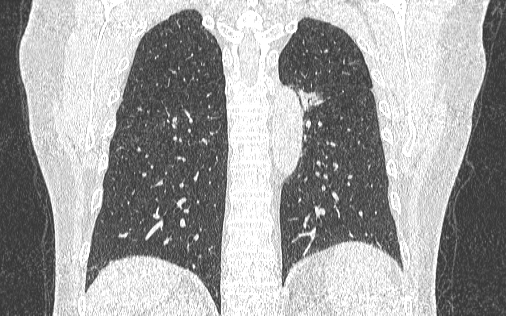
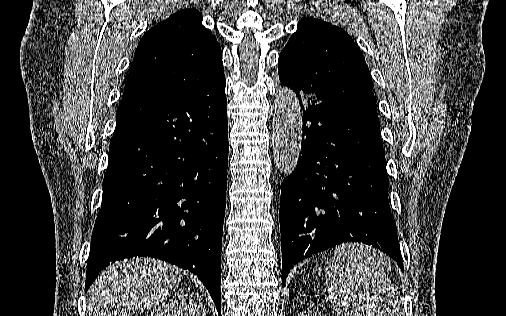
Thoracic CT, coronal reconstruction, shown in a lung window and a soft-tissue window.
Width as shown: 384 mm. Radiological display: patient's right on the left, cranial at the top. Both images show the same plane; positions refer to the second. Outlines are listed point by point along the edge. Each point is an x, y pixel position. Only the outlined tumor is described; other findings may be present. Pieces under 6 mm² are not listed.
{"findings": "Solid nodule within the left lung, about 20 by 17 mm in this plane.", "position": "Its outline runs through 299,90 314,92 315,95 316,93 318,95 321,95 321,102 318,106 312,106 310,104 308,108 303,110 302,101 300,100 298,94.", "impression": "Primary lung cancer should be considered."}